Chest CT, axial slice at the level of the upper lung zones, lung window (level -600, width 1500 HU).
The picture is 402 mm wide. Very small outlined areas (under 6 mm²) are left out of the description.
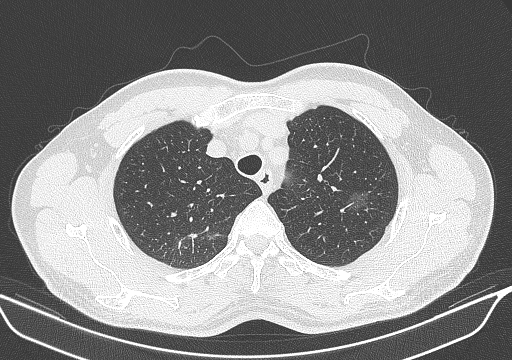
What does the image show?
There is a lesion in the upper left lung, surrounded by aerated lung, measuring about 17 by 13 mm on this slice. This slice lies near the upper end of the tumor.